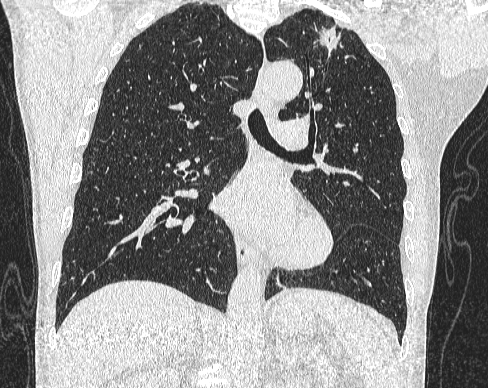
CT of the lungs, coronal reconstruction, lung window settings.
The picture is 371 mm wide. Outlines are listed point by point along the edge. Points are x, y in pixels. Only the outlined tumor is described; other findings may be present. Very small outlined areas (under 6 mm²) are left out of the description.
There is a solid nodule within the upper left lung, with aerated lung around it, measuring about 22 by 20 mm on this plane. Its edge follows 325,24 337,25 336,30 339,33 338,48 330,49 327,46 326,48 324,46 321,48 319,45 318,42 319,33. Suspicious for primary lung cancer.